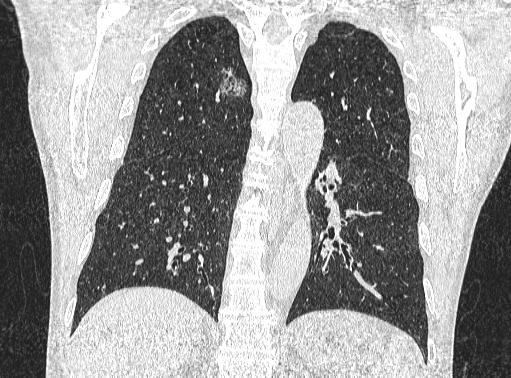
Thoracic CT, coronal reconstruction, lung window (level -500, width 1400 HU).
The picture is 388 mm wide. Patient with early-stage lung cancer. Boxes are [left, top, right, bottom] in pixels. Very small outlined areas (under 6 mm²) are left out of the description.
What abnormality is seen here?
This plane shows a nodule in the upper right lung, about 26 x 23 mm. This is the known early-stage lung cancer.
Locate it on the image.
Location on the image: [218, 66, 245, 96].